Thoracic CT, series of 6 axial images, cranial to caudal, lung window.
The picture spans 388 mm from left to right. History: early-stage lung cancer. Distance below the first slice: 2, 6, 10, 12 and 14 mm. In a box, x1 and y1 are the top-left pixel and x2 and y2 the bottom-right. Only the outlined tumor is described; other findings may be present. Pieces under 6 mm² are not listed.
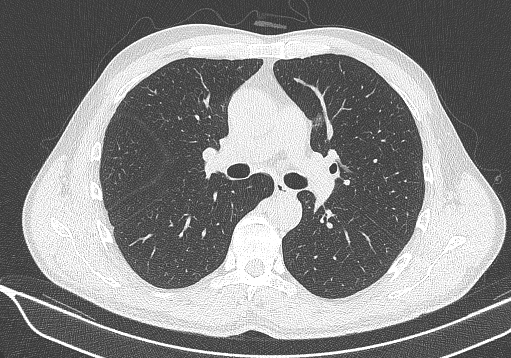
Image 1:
This slice shows a nodule within the mid left lung, anteriorly, about 16 x 7 mm. This slice lies near the upper end of the tumor.
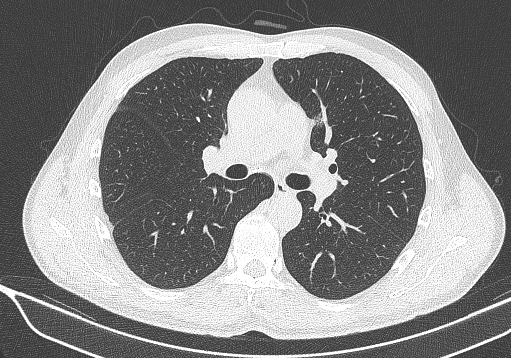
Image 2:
This slice shows a nodule in the mid left lung, surrounded by aerated lung, toward the front, about 18 by 9 mm.
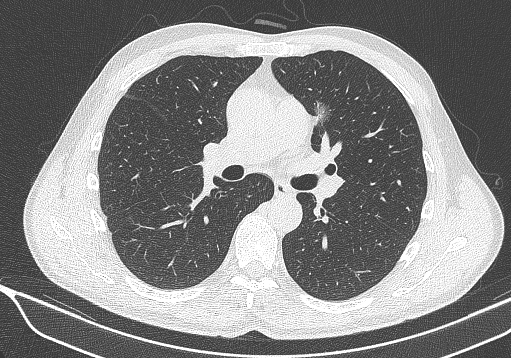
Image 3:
It measures about 18 x 13 mm on this slice.
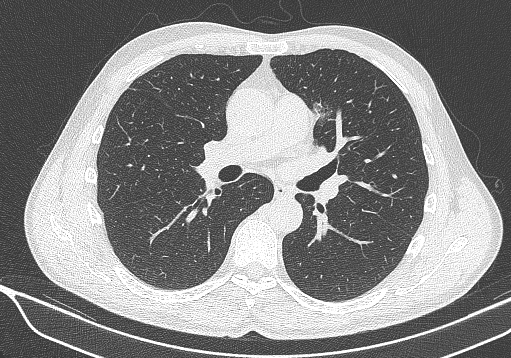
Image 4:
A nodule is seen within the mid left lung, toward the front; it measures about 20 by 15 mm here.
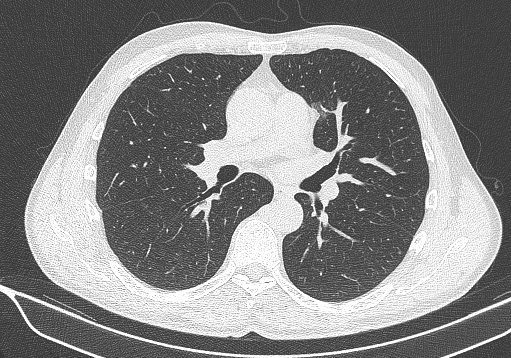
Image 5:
It measures about 1.9 x 1.3 cm on this slice.
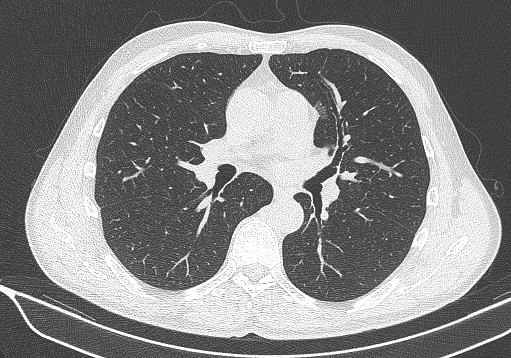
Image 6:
It measures about 1.4 x 1.1 cm on this slice. Position: x1=315 y1=102 x2=330 y2=118.
IMPRESSION: The nodule measures 20 x 15 mm at its widest and spans 18 mm craniocaudally. This is the known early-stage lung cancer.